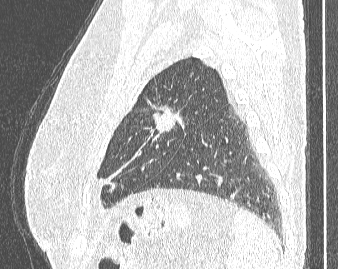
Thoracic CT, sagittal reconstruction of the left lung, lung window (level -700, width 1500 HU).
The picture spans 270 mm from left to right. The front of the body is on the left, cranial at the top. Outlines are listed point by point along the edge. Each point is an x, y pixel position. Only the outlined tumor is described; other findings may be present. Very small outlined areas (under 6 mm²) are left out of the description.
A solid mass is seen in the mid left lung, surrounded by aerated lung; it measures about 3.1 x 2.8 cm here. Its edge follows (152, 103) (155, 103) (157, 105) (169, 105) (172, 110) (178, 111) (180, 118) (183, 119) (183, 124) (174, 123) (171, 130) (169, 130) (167, 133) (162, 133) (160, 137) (156, 137) (155, 135) (156, 124) (155, 120) (153, 118) (154, 110) (151, 107). Suspicious for primary lung cancer.